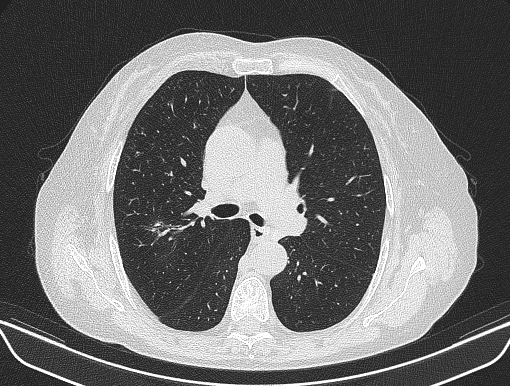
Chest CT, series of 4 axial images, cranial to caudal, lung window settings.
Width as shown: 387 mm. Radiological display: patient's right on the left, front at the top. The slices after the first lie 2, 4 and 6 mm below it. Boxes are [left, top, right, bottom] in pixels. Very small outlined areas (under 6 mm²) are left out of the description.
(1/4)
Nodule in the mid right lung, surrounded by aerated lung, about 13 x 9 mm in this plane. Its bounding box is [153, 220, 163, 236].
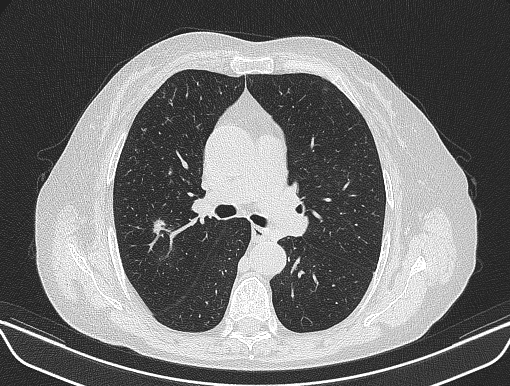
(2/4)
The nodule measures about 13 x 11 mm here. Position: [153, 219, 165, 235].
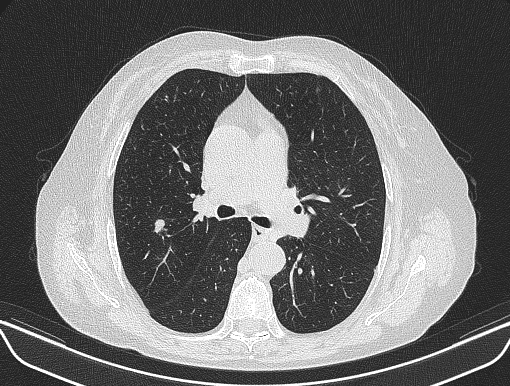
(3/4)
At this level it is about 14 x 10 mm. Its bounding box is [154, 219, 166, 236].
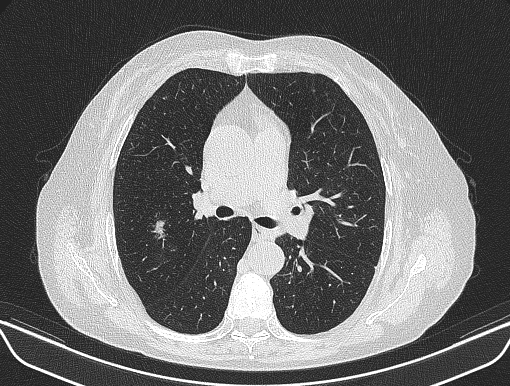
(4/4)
At this level it is about 14 x 9 mm. Location on the image: [155, 220, 166, 237].
Impression: Nodule measuring 14 by 10 mm on its widest slice and 12 mm from top to bottom, volume about 0.79 mL. Suspicious for primary lung cancer.